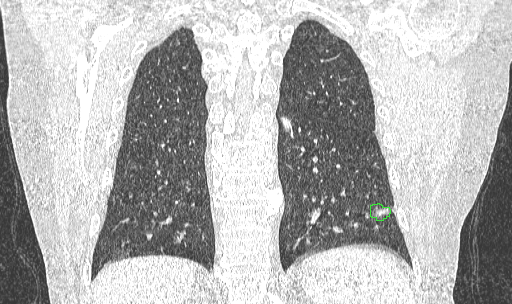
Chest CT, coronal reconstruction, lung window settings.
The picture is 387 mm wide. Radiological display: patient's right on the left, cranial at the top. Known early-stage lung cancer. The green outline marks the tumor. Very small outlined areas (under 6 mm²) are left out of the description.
There is a nodule within the lower left lung, with aerated lung around it, measuring about 1.5 x 1.2 cm on this plane. In keeping with the known early-stage lung cancer.